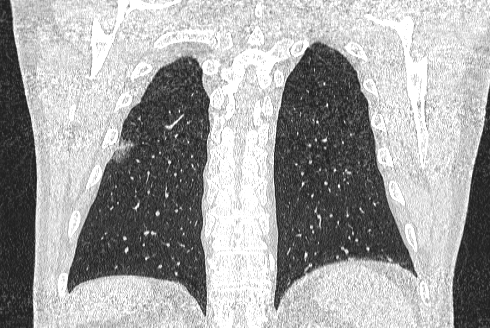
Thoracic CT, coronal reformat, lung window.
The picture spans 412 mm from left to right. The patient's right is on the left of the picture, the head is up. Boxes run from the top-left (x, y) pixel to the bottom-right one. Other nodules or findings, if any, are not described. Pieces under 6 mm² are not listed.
Lesion in the mid right lung, about 2.3 x 1.8 cm in this plane. Position: (111, 139) to (134, 163). Concerning for primary lung cancer.